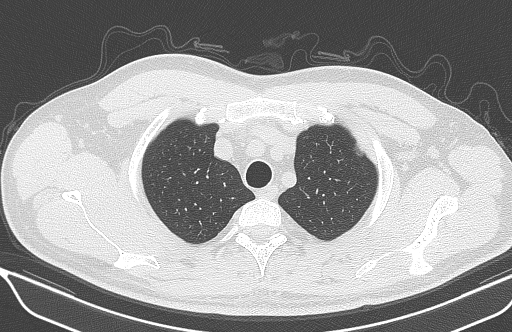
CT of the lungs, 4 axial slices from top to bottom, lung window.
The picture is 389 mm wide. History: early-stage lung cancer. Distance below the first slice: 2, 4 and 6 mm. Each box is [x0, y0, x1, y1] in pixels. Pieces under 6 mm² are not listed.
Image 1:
There is a nodule in the upper left lung, anteriorly, measuring about 10 by 7 mm on this slice. It lies within [352, 145, 362, 157].
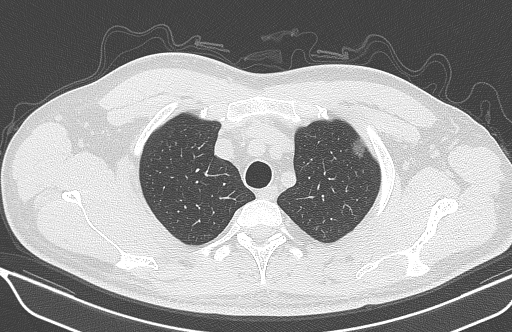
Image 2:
It measures about 15 by 12 mm on this slice. Its bounding box is [350, 140, 365, 158].
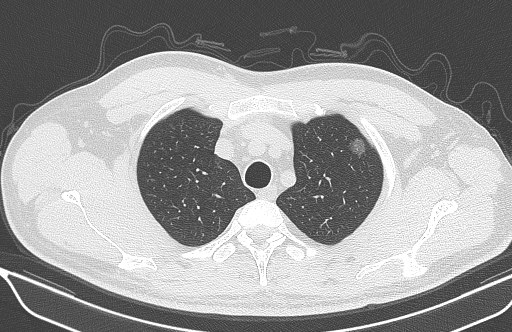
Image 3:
A ground-glass nodule is seen within the upper left lung, with aerated lung around it, toward the front; it measures about 1.7 x 1.3 cm here.
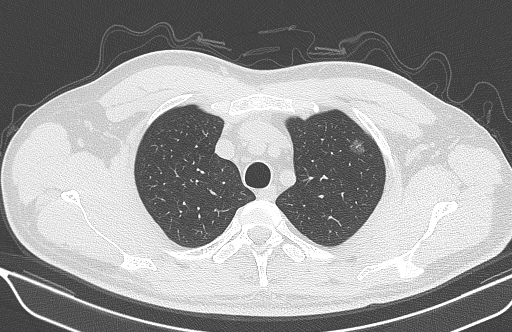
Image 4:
At this level it is about 1.6 x 1.1 cm.
Summary: Ground-glass nodule measuring 17 by 13 mm on its widest slice and 12 mm from top to bottom, volume about 0.88 mL. This is the known early-stage lung cancer.